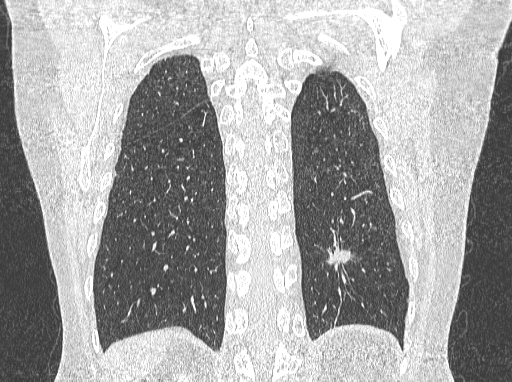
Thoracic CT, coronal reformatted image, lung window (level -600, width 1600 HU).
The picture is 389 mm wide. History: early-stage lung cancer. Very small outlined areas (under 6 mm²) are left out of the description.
Description: There is a solid nodule in the lower left lung, surrounded by aerated lung, measuring about 17 by 15 mm on this plane.
Impression: In keeping with the known early-stage lung cancer.